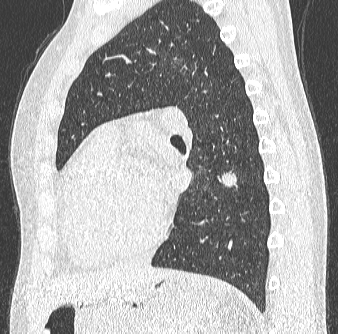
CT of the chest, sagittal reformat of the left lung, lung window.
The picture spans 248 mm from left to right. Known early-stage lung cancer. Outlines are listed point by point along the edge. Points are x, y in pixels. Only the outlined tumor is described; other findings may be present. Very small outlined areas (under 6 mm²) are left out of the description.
FINDINGS: Solid nodule in the left lung, surrounded by aerated lung, toward the back, about 14 by 13 mm in this plane. Its outline runs through (232, 172) (235, 172) (236, 185) (235, 187) (226, 187) (222, 174).
Summary: In keeping with the known early-stage lung cancer.